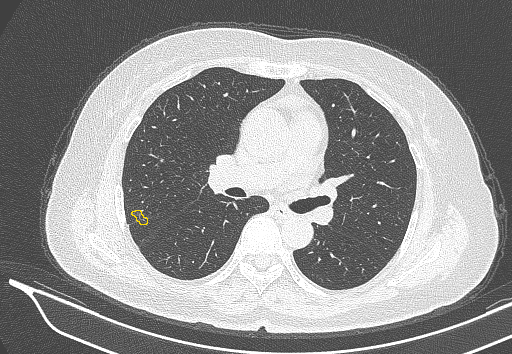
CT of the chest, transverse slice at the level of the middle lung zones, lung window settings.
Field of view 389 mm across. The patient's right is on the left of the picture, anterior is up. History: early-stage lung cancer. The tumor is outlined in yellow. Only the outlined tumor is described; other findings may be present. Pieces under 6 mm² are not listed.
Nodule in the mid right lung, surrounded by aerated lung, about 13 by 8 mm in this plane. This slice lies near the lower end of the tumor.